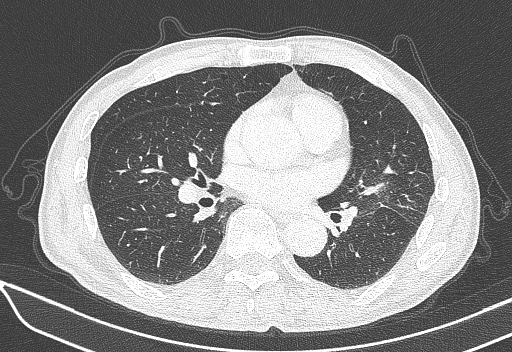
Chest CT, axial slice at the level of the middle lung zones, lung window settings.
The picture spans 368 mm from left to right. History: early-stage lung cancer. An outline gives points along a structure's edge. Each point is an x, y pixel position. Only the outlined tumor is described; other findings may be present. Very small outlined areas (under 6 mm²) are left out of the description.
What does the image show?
There is a lesion in the mid left lung, surrounded by aerated lung, measuring about 12 x 8 mm on this slice. This slice lies near the lower end of the tumor.
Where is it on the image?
Its edge follows 374,180 379,181 380,186 383,189 383,192 381,194 378,194 376,190 372,188 371,183.